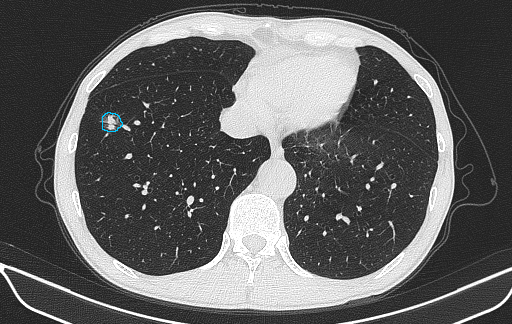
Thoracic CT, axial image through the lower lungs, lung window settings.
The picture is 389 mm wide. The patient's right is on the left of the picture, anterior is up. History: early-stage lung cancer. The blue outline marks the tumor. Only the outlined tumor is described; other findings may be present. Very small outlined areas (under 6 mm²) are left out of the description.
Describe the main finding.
This slice shows a nodule within the lower right lung, with aerated lung around it, about 1.5 x 1.4 cm. In keeping with the known early-stage lung cancer.